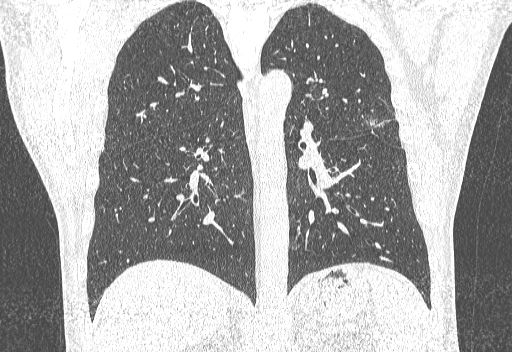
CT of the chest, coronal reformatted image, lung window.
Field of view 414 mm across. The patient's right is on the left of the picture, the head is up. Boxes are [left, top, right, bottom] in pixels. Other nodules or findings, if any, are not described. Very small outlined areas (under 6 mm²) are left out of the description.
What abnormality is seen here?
Nodule within the mid left lung, with aerated lung around it, about 8 by 6 mm in this plane. This plane passes near the tumor's edge.
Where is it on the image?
Position: [369, 120, 376, 126].